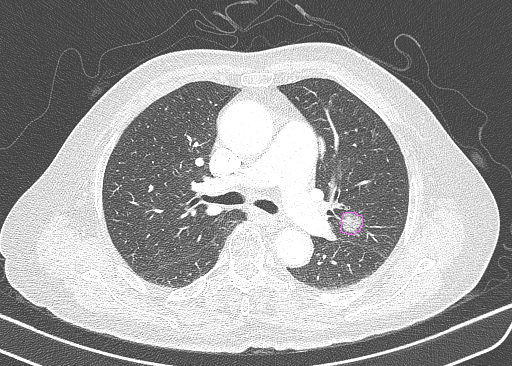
Chest CT, transverse slice, lung window.
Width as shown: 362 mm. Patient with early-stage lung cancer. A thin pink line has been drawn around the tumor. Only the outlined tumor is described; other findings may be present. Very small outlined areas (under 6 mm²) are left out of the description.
This slice shows a solid nodule in the mid left lung, surrounded by aerated lung, about 1.7 x 1.6 cm. In keeping with the known early-stage lung cancer.